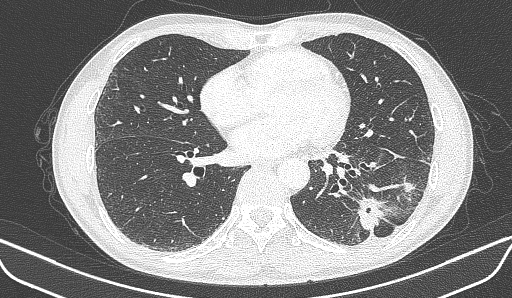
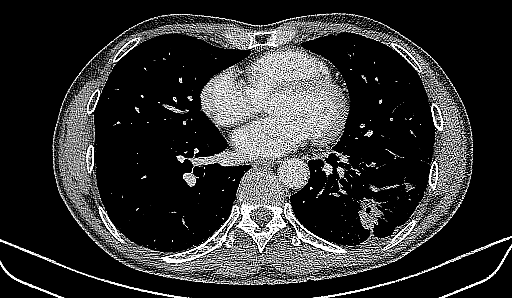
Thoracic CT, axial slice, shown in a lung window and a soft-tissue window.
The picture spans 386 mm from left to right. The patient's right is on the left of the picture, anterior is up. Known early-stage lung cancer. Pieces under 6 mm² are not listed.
Lesion within the left lung, with aerated lung around it, posteriorly, about 27 by 21 mm in this plane. It has a median CT number of about 40 HU. This is the known early-stage lung cancer.